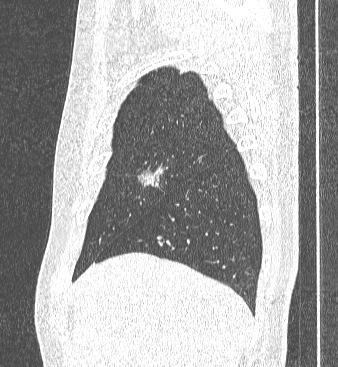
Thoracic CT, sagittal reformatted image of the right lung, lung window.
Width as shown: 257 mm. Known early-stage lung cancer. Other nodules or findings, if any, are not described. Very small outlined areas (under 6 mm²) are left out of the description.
Description: Nodule in the mid right lung, surrounded by aerated lung, about 2.1 x 1.6 cm in this plane.
Impression: This is the known early-stage lung cancer.